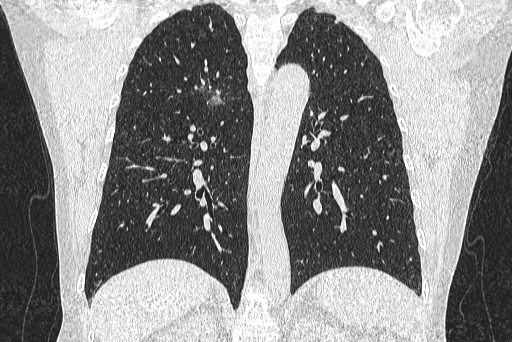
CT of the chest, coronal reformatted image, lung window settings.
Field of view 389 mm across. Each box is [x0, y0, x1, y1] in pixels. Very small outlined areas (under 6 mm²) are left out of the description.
- Findings: The outlined tumor is cut in two separate parts on this plane. The tumor lies in the right lung. Part 1 measures about 21 by 16 mm. Part 2 measures about 5 x 3 mm.
- Position: Part 1. Location on the image: [202, 84, 225, 110]. Part 2. Position: [215, 75, 218, 81].
- Impression: Concerning for primary lung cancer.